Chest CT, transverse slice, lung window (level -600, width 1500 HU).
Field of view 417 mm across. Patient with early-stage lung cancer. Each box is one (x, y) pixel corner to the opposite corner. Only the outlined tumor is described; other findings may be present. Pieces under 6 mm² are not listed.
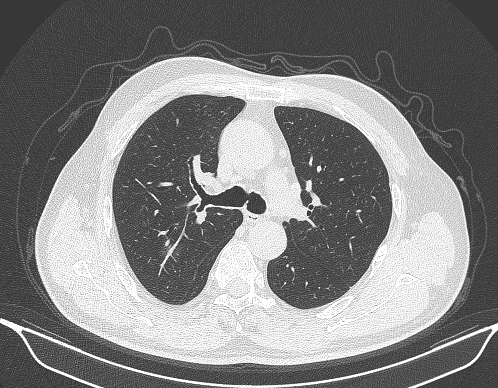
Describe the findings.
A nodule is seen in the right lung, surrounded by aerated lung, posteriorly; it measures about 18 x 18 mm here. This is the known early-stage lung cancer.
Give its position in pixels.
It lies within (160, 241) to (179, 260).